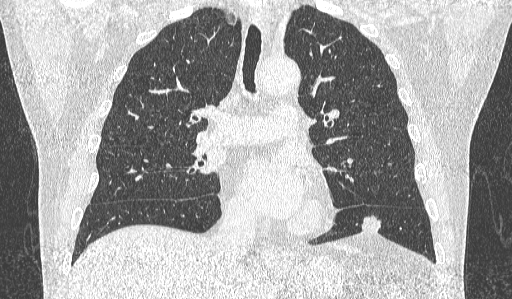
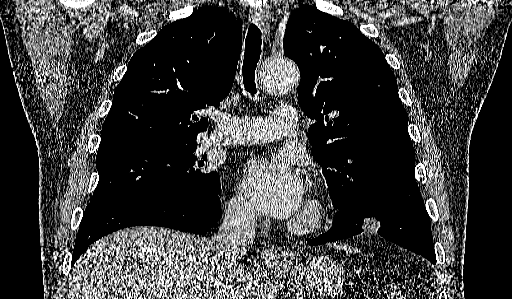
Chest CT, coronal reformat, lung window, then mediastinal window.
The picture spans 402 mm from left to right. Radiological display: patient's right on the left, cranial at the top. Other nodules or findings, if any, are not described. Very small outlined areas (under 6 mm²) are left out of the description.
FINDINGS: There is a solid nodule within the lower left lung, measuring about 18 x 16 mm on this plane. It has a median CT number of about 20 HU.
Conclusion: Primary lung cancer should be considered.